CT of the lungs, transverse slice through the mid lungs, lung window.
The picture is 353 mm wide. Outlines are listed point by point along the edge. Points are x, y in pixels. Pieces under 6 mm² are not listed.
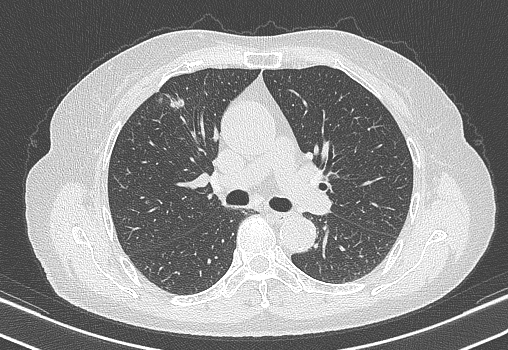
A lesion is seen in the mid right lung, surrounded by aerated lung, toward the front; it measures about 10 by 9 mm here. This slice lies near the upper end of the tumor. Its edge follows 176,97 179,97 183,100 183,107 172,107 171,101 174,100.